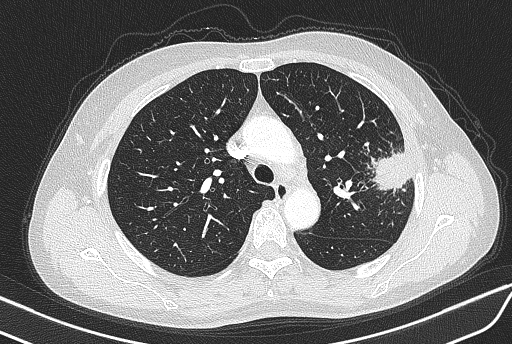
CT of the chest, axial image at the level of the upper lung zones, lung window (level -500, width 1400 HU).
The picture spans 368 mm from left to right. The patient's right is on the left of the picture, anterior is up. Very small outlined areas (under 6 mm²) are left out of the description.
- Findings: A solid mass is seen within the upper left lung; it measures about 33 by 31 mm here.
- Impression: Suspicious for primary lung cancer.